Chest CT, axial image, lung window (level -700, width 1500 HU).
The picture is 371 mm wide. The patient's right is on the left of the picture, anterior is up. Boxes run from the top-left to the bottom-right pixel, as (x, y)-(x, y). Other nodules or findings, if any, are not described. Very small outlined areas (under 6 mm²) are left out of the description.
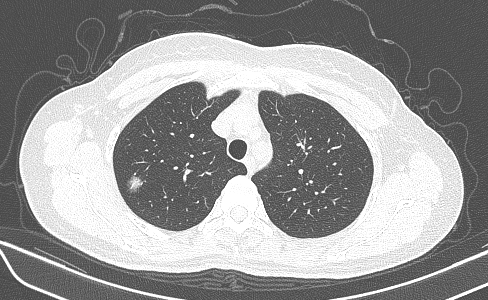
Findings: There is a nodule in the upper right lung, surrounded by aerated lung, measuring about 13 x 13 mm on this slice. It lies within (127, 176)-(143, 192).
Summary: Concerning for primary lung cancer.